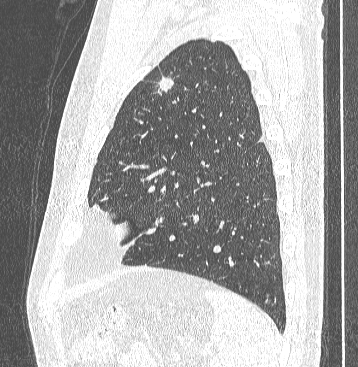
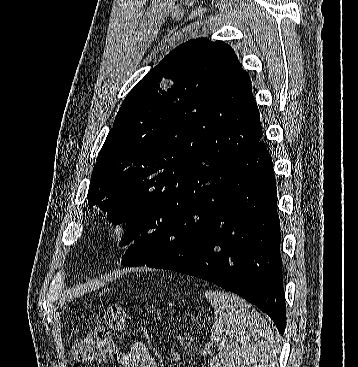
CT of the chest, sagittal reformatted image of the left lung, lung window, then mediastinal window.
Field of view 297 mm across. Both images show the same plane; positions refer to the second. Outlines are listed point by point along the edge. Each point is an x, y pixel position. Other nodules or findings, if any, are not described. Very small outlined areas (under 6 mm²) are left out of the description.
Findings: There is a solid nodule in the upper left lung, surrounded by aerated lung, measuring about 1.7 x 1.4 cm on this plane. Its edge follows 163,73 165,75 167,73 168,75 174,78 175,80 174,85 170,88 169,91 166,92 162,91 159,82 160,76.
Summary: Suspicious for primary lung cancer.